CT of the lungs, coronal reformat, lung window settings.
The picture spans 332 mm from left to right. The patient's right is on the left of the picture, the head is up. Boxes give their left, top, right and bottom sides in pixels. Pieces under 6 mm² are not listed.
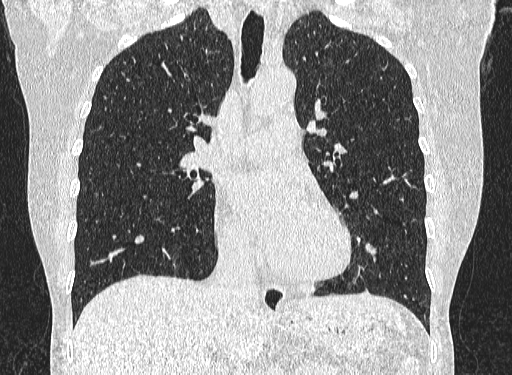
On this image: A nodule is seen within the upper left lung, with aerated lung around it; it measures about 9 x 5 mm here. This plane passes near the tumor's edge. Its bounding box is left=326, top=56, right=331, bottom=68.